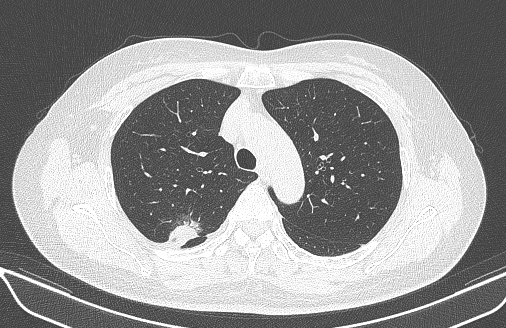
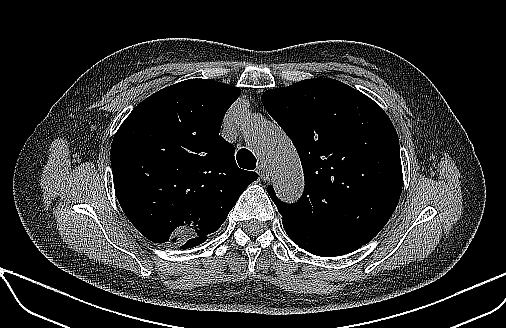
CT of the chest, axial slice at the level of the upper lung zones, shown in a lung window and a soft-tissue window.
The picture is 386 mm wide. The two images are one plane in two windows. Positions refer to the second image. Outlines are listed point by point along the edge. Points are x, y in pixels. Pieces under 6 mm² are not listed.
FINDINGS: There is a solid mass within the upper right lung, posteriorly, measuring about 32 x 19 mm on this slice. Outline: 189,219 195,223 202,224 203,235 201,237 190,238 186,241 184,245 181,246 167,245 170,233 177,226 181,226 183,224 182,221 184,223 185,221.
IMPRESSION: Primary lung cancer should be considered.